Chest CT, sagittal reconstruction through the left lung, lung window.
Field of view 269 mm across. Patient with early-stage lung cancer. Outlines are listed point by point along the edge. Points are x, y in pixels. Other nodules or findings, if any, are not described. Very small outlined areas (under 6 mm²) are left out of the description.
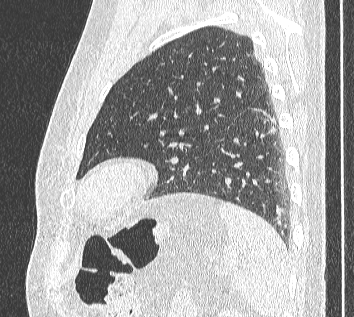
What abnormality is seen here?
This plane shows a nodule in the mid left lung, posteriorly, about 11 by 8 mm. Only the margin of the tumor lies in this plane.
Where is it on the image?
Outline: 274,121 277,122 278,132 270,133 269,129.